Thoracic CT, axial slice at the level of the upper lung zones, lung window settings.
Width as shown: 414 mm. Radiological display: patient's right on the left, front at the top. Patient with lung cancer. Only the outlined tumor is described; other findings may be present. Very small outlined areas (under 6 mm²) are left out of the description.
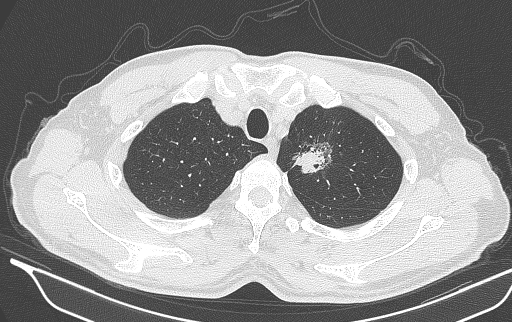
Findings: This slice shows a mass within the upper left lung, about 35 x 24 mm.
Summary: In keeping with the known lung cancer.